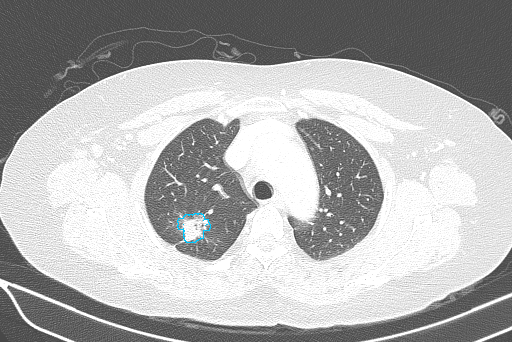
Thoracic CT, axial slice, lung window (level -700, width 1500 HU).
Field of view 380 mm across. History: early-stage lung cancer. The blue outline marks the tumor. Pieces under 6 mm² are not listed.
A solid nodule is seen in the upper right lung, surrounded by aerated lung, posteriorly; it measures about 2.4 x 2.2 cm here. In keeping with the known early-stage lung cancer.